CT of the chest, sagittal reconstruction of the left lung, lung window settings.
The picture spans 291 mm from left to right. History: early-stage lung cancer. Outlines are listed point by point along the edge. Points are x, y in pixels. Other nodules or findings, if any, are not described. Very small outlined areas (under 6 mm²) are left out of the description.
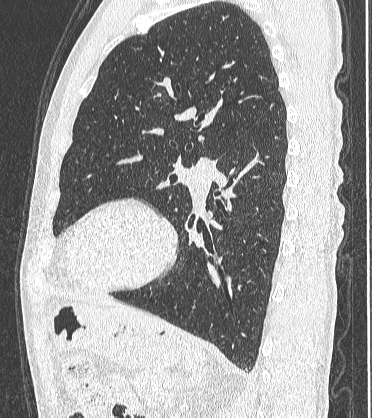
This plane shows a pure ground-glass nodule within the upper left lung, about 18 by 12 mm. Outline: (161, 83) (164, 86) (165, 93) (168, 94) (168, 100) (166, 104) (155, 104) (155, 93) (158, 90). In keeping with the known early-stage lung cancer.